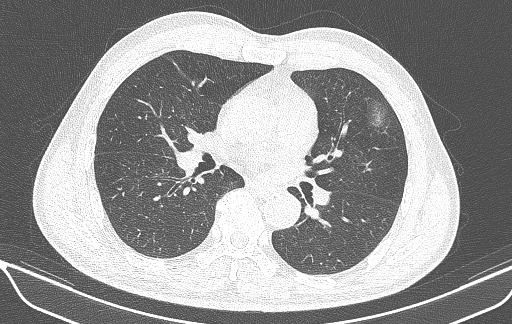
CT of the lungs, transverse slice, lung window settings.
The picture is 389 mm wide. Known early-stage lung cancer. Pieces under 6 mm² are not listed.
- Findings: Nodule within the mid left lung, with aerated lung around it, about 27 by 18 mm in this plane.
- Impression: This is the known early-stage lung cancer.